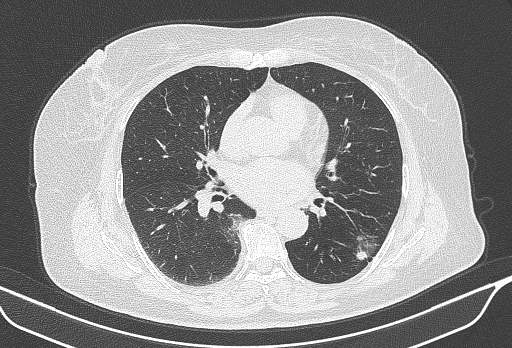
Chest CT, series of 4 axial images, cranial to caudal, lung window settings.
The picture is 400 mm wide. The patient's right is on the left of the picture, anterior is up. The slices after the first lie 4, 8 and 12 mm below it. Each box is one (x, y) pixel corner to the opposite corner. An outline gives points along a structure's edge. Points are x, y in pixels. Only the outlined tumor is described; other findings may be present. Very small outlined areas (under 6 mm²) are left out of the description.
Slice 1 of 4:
The outlined tumor is cut in two separate parts on this slice. The tumor lies in the left lung, surrounded by aerated lung, posteriorly. Part 1 measures about 25 by 13 mm. Part 2 measures about 4 x 3 mm. Part 1. Its outline runs through 356,230 360,230 361,237 367,237 367,239 364,240 364,249 370,250 370,253 366,255 366,259 362,261 358,260 358,256 355,253 356,244 360,244 361,246 362,245 361,239 354,239 354,237 356,236 355,235. Part 2. Position: (372, 245) to (374, 248).
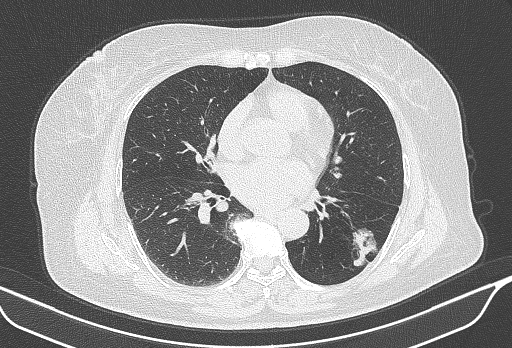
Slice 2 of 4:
There is a lesion in the left lung, toward the back, measuring about 29 by 24 mm on this slice.
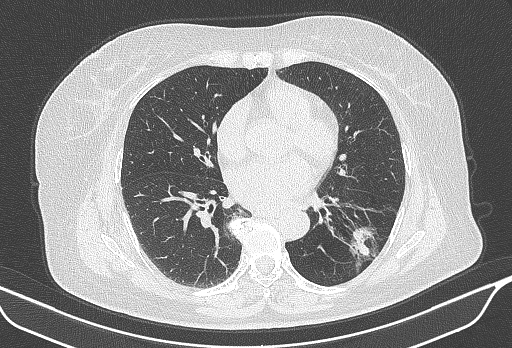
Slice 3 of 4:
A mass is seen in the lower left lung, posteriorly; it measures about 30 by 24 mm here.
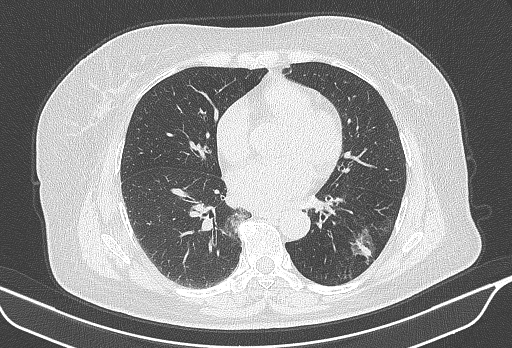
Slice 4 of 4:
Lesion in the lower left lung, surrounded by aerated lung, toward the back, about 23 by 22 mm in this plane.
Conclusion: Mass measuring 30 by 24 mm on its widest slice and 22 mm from top to bottom, volume about 5.8 mL. Suspicious for primary lung cancer.